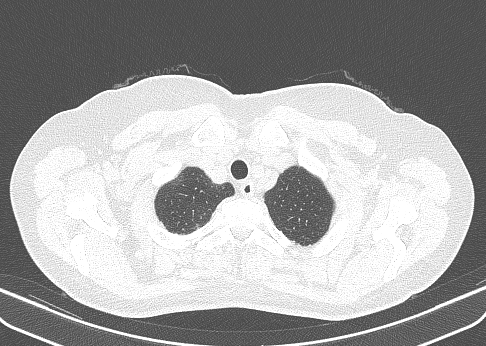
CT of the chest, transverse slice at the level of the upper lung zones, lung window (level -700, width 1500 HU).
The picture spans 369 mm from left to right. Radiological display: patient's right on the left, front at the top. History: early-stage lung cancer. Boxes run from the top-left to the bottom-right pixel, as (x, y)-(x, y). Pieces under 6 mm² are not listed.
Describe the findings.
A lesion is seen within the upper right lung; it measures about 18 by 10 mm here. The tumor is larger on the slices below.
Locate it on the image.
Position: (166, 175)-(188, 187).